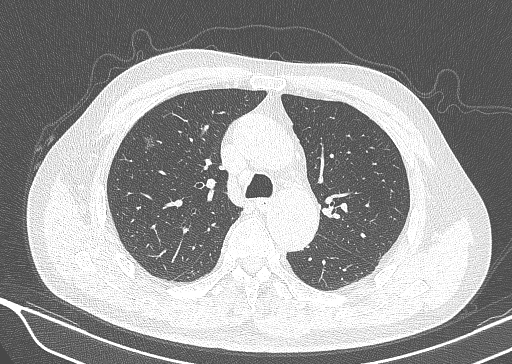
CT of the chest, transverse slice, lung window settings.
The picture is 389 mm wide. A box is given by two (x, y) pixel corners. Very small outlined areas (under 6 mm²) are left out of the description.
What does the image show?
This slice shows a ground-glass nodule within the right lung, with aerated lung around it, anteriorly, about 13 by 11 mm. Primary lung cancer should be considered.
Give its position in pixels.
Location on the image: (143, 135)-(157, 149).